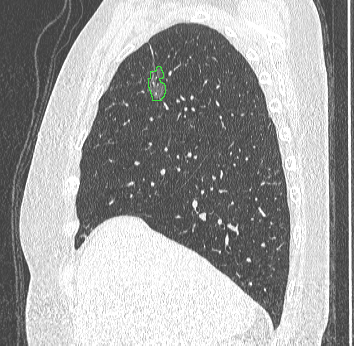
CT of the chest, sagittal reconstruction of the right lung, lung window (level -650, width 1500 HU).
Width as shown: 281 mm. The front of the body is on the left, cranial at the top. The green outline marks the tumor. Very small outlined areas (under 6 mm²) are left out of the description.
There is a nodule in the upper right lung, surrounded by aerated lung, measuring about 27 by 14 mm on this plane. Primary lung cancer should be considered.